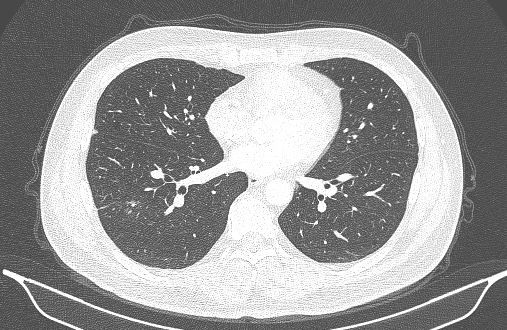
CT of the chest, transverse slice, lung window settings.
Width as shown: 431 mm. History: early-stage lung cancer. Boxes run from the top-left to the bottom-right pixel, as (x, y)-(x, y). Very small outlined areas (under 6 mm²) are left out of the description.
FINDINGS: The outlined tumor is cut in three separate parts on this slice. The tumor lies in the right lung, surrounded by aerated lung, posteriorly. Part 1 measures about 9 x 4 mm. Part 2 measures about 5 x 4 mm. Part 3 measures about 4 x 4 mm. The tumor is larger on the slices below. Part 1. Position: (129, 211)-(137, 218). Part 2. Its bounding box is (129, 204)-(133, 209). Part 3. Position: (122, 206)-(124, 209).